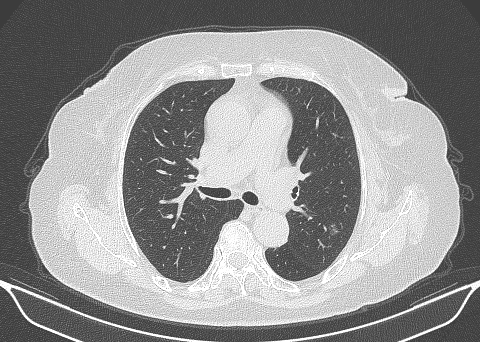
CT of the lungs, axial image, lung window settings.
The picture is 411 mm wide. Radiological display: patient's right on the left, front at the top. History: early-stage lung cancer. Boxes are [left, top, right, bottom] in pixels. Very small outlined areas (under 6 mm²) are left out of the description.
Nodule in the left lung, surrounded by aerated lung, toward the back, about 10 x 8 mm in this plane. Its bounding box is [330, 224, 336, 234]. This is the known early-stage lung cancer.